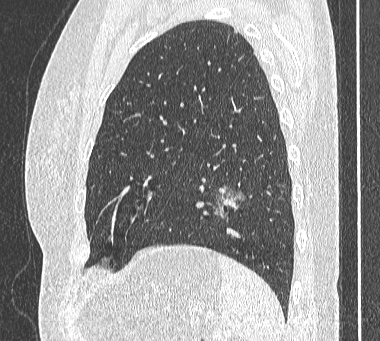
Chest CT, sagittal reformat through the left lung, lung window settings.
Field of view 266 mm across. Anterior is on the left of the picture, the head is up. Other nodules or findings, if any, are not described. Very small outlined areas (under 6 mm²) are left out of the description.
A lesion is seen in the lower left lung, surrounded by aerated lung; it measures about 24 x 19 mm here. Suspicious for primary lung cancer.